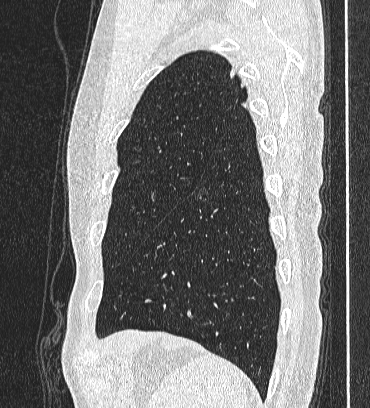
CT of the lungs, sagittal reformatted image through the left lung, lung window.
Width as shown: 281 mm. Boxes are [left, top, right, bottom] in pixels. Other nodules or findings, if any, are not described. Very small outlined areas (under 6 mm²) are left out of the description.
On this image: This plane shows a nodule in the mid left lung, surrounded by aerated lung, about 10 x 7 mm. This plane passes near the tumor's edge. Its bounding box is [197, 190, 206, 200].